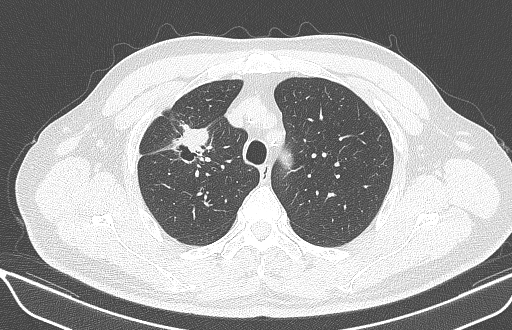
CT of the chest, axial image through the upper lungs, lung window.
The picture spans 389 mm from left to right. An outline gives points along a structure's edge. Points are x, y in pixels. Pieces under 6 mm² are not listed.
FINDINGS: The outlined tumor is cut in two separate parts on this slice. The tumor lies in the upper right lung, surrounded by aerated lung. Part 1 measures about 31 x 27 mm. Part 2 measures about 4 by 4 mm. Part 1. Its outline runs through (198, 126) (203, 127) (210, 134) (208, 141) (203, 145) (206, 151) (202, 155) (201, 159) (199, 160) (194, 159) (189, 163) (186, 163) (179, 158) (178, 153) (173, 149) (172, 144) (185, 129) (196, 128). Part 2. Its outline runs through (185, 117) (188, 117) (188, 120) (185, 120).
Summary: Concerning for primary lung cancer.